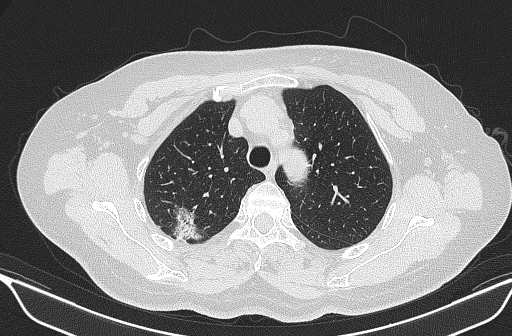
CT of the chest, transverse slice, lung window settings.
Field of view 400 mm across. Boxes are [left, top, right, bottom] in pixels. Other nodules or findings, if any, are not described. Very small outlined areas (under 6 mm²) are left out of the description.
There is a mass within the upper right lung, toward the back, measuring about 3.4 x 2.5 cm on this slice. Location on the image: [172, 204, 202, 241]. Primary lung cancer should be considered.